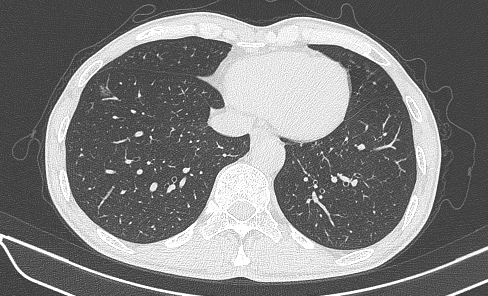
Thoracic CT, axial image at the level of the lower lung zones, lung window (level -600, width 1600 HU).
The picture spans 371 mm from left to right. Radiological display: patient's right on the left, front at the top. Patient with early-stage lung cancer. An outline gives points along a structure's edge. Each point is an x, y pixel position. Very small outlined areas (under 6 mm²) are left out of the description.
- Findings: There is a nodule in the lower right lung, surrounded by aerated lung, toward the front, measuring about 12 by 8 mm on this slice.
- Position: Its edge follows (99, 85) (108, 86) (108, 89) (110, 91) (110, 95) (108, 97) (105, 97) (99, 91) (98, 89).
- Impression: This is the known early-stage lung cancer.